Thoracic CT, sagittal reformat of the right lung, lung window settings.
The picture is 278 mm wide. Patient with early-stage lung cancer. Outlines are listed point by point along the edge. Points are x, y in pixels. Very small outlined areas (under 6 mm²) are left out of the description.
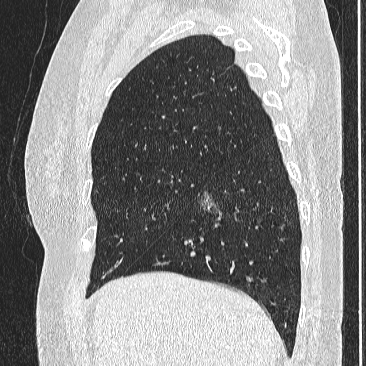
A nodule is seen in the right lung, surrounded by aerated lung; it measures about 19 by 16 mm here. Its outline runs through (205, 193) (208, 196) (213, 196) (213, 198) (216, 201) (216, 204) (219, 205) (219, 211) (217, 211) (214, 215) (210, 211) (209, 214) (206, 214) (205, 211) (201, 212) (201, 209) (198, 207) (200, 199). This is the known early-stage lung cancer.